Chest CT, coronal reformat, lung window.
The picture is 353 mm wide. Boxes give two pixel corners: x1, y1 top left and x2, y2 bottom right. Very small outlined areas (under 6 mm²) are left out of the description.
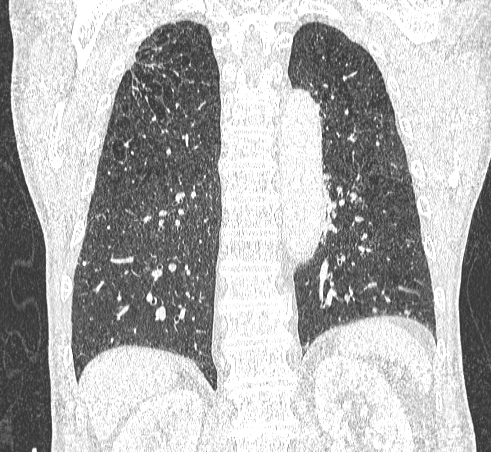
- Findings: A nodule is seen in the mid left lung, surrounded by aerated lung; it measures about 8 by 5 mm here. Only the margin of the tumor lies in this plane.
- Position: It lies within x1=355 y1=174 x2=360 y2=183.